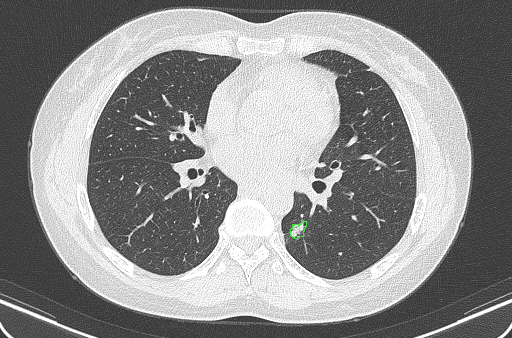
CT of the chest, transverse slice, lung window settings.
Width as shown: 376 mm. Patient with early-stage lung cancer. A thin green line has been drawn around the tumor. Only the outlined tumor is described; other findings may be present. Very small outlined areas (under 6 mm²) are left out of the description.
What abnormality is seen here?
There is a solid nodule in the left lung, toward the back, measuring about 14 x 11 mm on this slice. In keeping with the known early-stage lung cancer.